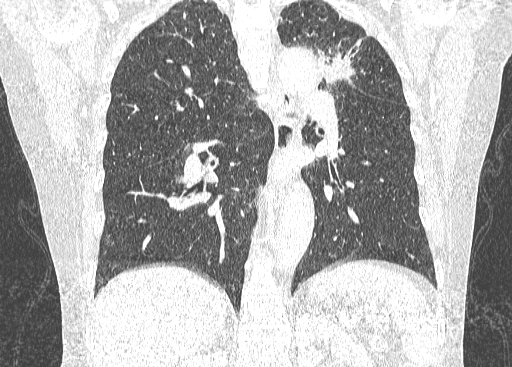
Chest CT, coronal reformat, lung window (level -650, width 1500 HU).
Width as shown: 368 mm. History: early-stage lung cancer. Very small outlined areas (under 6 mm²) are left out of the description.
{"findings": "A solid lesion is seen within the upper left lung; it measures about 30 by 27 mm here.", "impression": "This is the known early-stage lung cancer."}